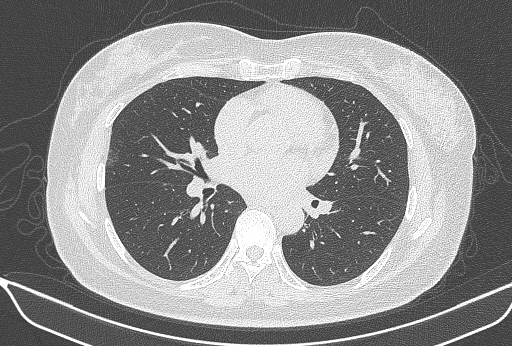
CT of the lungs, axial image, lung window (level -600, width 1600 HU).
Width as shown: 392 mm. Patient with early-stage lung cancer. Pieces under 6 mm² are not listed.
On this image: There is a nodule in the mid right lung, measuring about 1.7 x 1.1 cm on this slice.
Conclusion: In keeping with the known early-stage lung cancer.